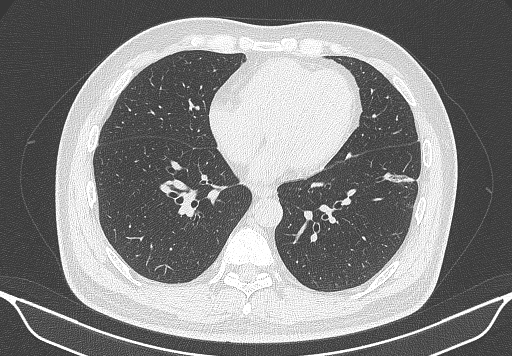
CT of the lungs, 4 axial slices from top to bottom, lung window settings.
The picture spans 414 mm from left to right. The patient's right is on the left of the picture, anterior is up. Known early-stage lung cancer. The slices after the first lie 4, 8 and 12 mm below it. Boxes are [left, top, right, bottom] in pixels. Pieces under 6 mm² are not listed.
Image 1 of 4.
Nodule in the lower left lung, surrounded by aerated lung, about 21 by 16 mm in this plane. It lies within [390, 174, 411, 194].
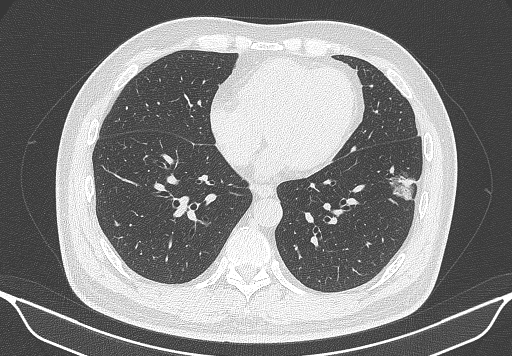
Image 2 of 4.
This slice shows a nodule within the lower left lung, about 27 by 21 mm. Location on the image: [389, 172, 415, 201].
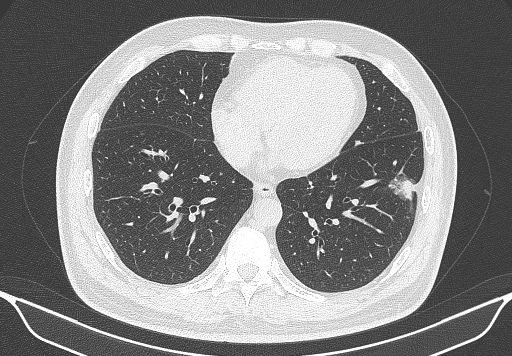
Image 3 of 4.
Nodule in the lower left lung, surrounded by aerated lung, about 2.4 x 2.1 cm in this plane. Its bounding box is [388, 174, 416, 201].
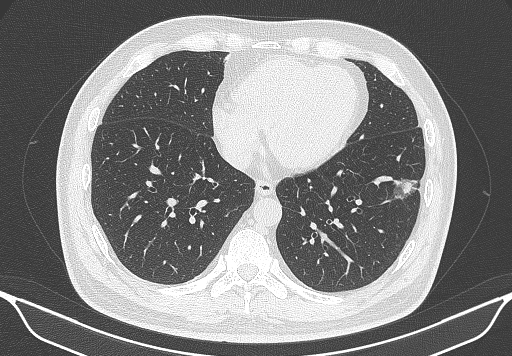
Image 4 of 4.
At this level it is about 2.1 x 1.9 cm. It lies within [394, 178, 418, 199].
Conclusion: The nodule measures 24 by 21 mm at its widest and spans 21 mm craniocaudally. This is the known early-stage lung cancer.